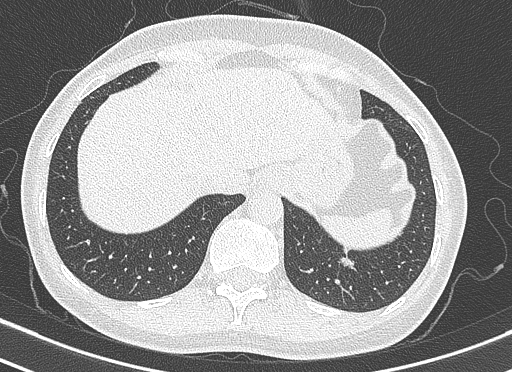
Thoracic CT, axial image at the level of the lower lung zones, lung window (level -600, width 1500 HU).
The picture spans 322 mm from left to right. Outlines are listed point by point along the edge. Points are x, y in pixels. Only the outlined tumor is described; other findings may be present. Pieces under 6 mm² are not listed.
FINDINGS: This slice shows a solid nodule within the lower left lung, with aerated lung around it, posteriorly, about 13 x 8 mm. Outline: 341,257 349,257 351,259 354,259 356,261 354,265 355,269 353,271 350,271 347,268 339,265 337,261.
Impression: Concerning for primary lung cancer.